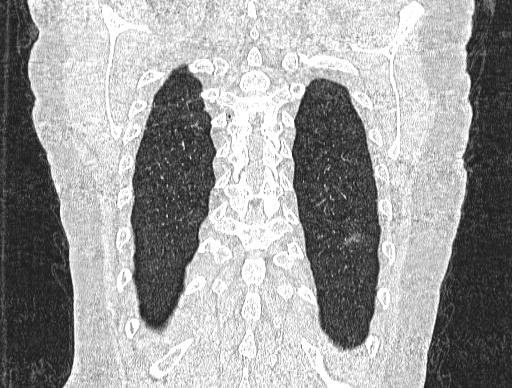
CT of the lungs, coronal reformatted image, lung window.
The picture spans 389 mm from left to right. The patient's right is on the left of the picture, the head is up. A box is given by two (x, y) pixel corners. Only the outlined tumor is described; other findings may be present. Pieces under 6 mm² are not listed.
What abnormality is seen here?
Nodule in the lower left lung, surrounded by aerated lung, about 19 by 10 mm in this plane. This plane passes near the tumor's edge.
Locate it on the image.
It lies within (343, 230)-(362, 245).